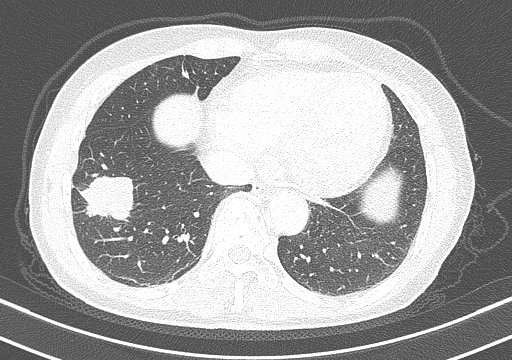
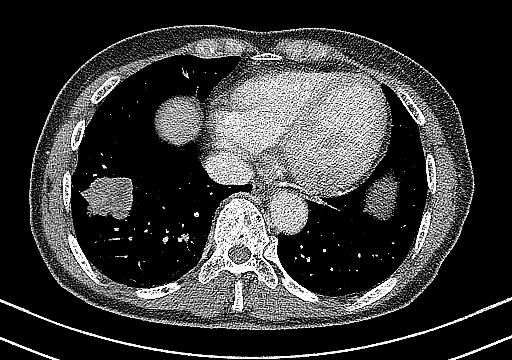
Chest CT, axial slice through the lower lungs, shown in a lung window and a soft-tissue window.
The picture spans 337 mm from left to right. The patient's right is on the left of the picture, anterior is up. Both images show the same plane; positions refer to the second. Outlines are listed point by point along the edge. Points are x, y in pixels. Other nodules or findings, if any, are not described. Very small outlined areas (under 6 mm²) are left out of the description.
A solid mass is seen in the lower right lung, surrounded by aerated lung; it measures about 37 by 32 mm here. It has a median CT number of about 40 HU. Its edge follows (118, 175) (123, 177) (128, 176) (130, 178) (129, 182) (133, 188) (133, 208) (123, 218) (112, 218) (102, 213) (90, 216) (87, 213) (87, 200) (85, 197) (82, 197) (80, 193) (84, 188) (88, 187) (88, 182) (95, 176) (102, 178) (110, 176) (112, 178). Suspicious for primary lung cancer.